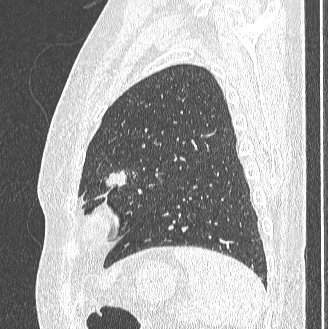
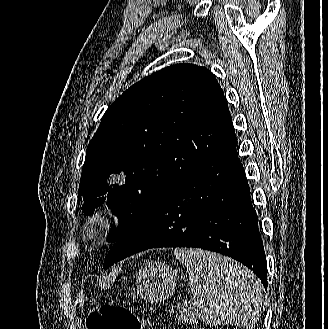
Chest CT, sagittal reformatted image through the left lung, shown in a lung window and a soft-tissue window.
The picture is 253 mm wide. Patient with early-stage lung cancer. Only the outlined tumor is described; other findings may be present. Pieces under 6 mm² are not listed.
- Findings: This plane shows a solid nodule in the left lung, surrounded by aerated lung, about 19 by 14 mm.
- Impression: This is the known early-stage lung cancer.